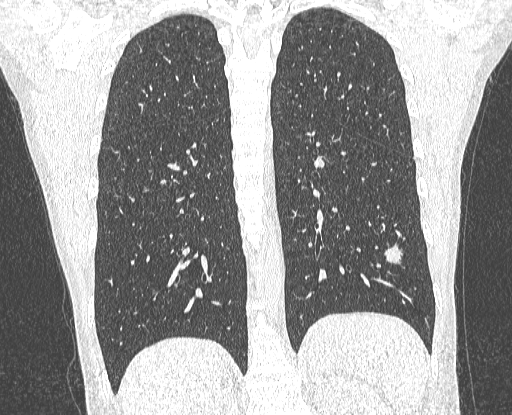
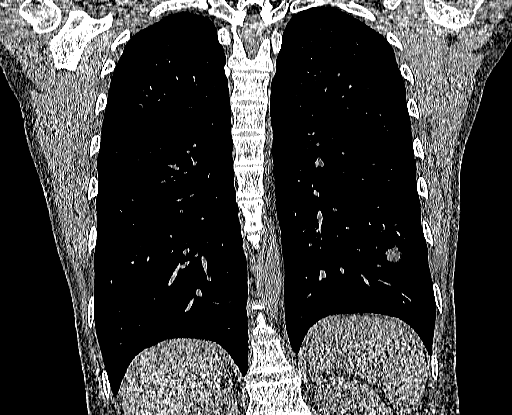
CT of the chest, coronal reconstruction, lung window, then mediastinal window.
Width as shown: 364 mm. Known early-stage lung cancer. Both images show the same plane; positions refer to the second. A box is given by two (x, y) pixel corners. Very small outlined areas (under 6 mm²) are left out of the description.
This plane shows a solid nodule within the lower left lung, with aerated lung around it, about 1.6 x 1.5 cm. Location on the image: (385, 246)-(403, 265). This is the known early-stage lung cancer.